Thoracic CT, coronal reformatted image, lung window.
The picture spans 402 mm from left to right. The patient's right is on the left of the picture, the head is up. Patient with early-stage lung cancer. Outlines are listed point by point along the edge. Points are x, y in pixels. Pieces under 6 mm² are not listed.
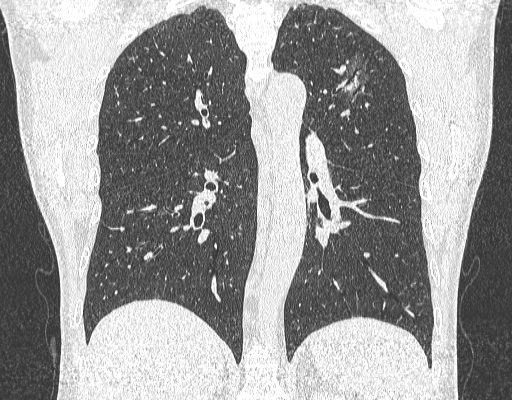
Description: There is a mass within the upper left lung, with aerated lung around it, measuring about 38 by 25 mm on this plane. Outline: (357, 57) (363, 57) (363, 60) (366, 64) (365, 73) (370, 76) (370, 81) (363, 83) (361, 93) (357, 93) (354, 97) (354, 100) (350, 102) (344, 93) (337, 91) (336, 87) (342, 81) (343, 76) (349, 73) (348, 62) (356, 60).
Conclusion: This is the known early-stage lung cancer.